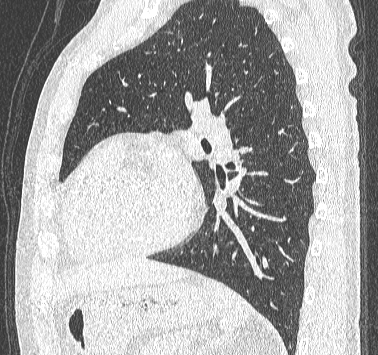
Thoracic CT, sagittal reformat of the left lung, lung window.
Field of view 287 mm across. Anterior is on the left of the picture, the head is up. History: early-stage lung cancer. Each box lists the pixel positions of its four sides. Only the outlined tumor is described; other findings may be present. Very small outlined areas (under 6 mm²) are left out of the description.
Findings: A nodule is seen in the upper left lung, surrounded by aerated lung, anteriorly; it measures about 6 by 3 mm here. Only the margin of the tumor lies in this plane. Location on the image: left=178, top=33, right=181, bottom=40.